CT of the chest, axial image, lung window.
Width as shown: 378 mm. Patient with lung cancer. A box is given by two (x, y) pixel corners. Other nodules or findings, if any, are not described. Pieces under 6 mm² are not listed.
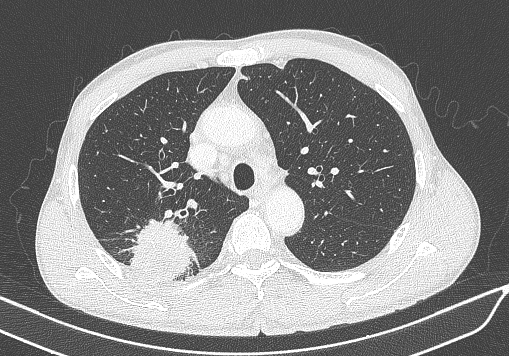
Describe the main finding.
There is a solid mass in the right lung, toward the back, measuring about 50 by 47 mm on this slice. This is the known lung cancer.
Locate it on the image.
It lies within (130, 221)-(194, 280).